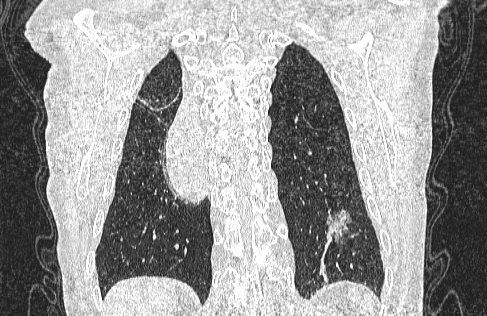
CT of the chest, coronal reformat, lung window (level -500, width 1400 HU).
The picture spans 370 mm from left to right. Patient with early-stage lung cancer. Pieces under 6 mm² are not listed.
{"findings": "There is a lesion within the lower left lung, with aerated lung around it, measuring about 2.8 x 1.9 cm on this plane.", "impression": "In keeping with the known early-stage lung cancer."}